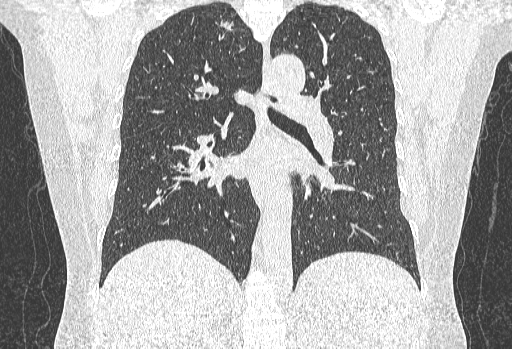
CT of the lungs, coronal reconstruction, lung window.
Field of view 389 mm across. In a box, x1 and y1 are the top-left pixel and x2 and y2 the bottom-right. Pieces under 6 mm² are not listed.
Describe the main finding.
There is a nodule within the upper right lung, measuring about 13 x 10 mm on this plane. Concerning for primary lung cancer.
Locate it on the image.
Position: x1=219 y1=18 x2=233 y2=28.